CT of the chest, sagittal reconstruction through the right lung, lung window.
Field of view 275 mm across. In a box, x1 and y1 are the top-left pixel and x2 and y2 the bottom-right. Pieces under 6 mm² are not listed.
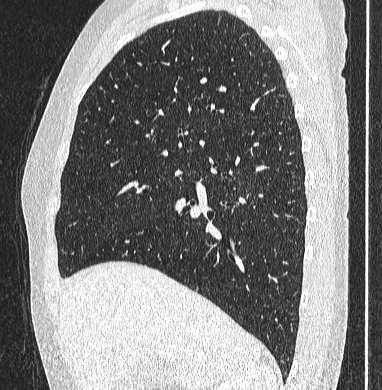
- Findings: This plane shows a nodule within the right lung, with aerated lung around it, posteriorly, about 7 by 6 mm. Only the margin of the tumor lies in this plane.
- Position: It lies within x1=238 y1=196 x2=245 y2=202.